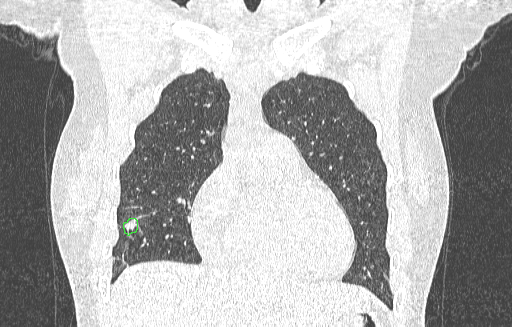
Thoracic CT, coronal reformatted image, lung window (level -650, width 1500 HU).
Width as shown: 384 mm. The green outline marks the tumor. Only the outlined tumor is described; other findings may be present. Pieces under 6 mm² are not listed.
There is a nodule within the lower right lung, with aerated lung around it, measuring about 13 by 10 mm on this plane. Concerning for primary lung cancer.